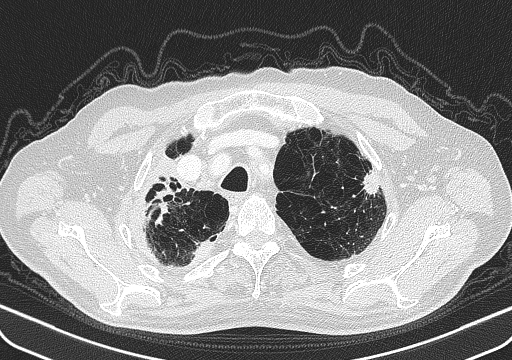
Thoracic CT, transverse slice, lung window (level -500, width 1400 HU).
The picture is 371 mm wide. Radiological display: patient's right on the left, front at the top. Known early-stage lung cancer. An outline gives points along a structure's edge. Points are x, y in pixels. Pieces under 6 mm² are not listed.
Description: A solid nodule is seen in the upper left lung; it measures about 23 by 14 mm here. Its edge follows (369, 168) (374, 171) (377, 170) (379, 172) (378, 174) (380, 182) (379, 186) (380, 190) (373, 198) (370, 197) (365, 191) (363, 187) (364, 183) (362, 180) (366, 170).
IMPRESSION: In keeping with the known early-stage lung cancer.